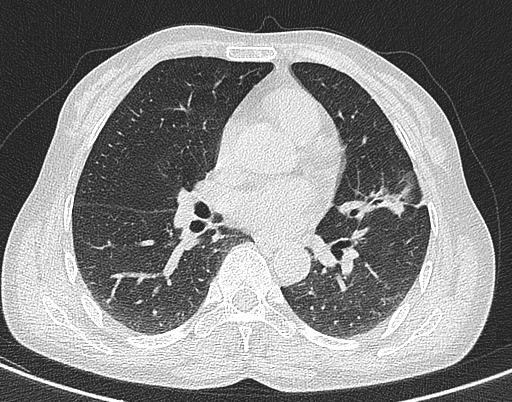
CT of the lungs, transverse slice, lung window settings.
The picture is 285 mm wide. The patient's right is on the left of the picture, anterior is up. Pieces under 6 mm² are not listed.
Description: There is a nodule within the left lung, measuring about 17 x 15 mm on this slice.
Conclusion: Suspicious for primary lung cancer.